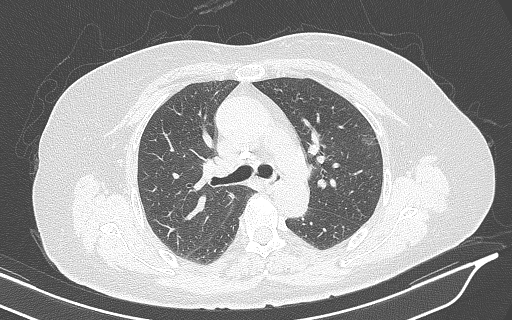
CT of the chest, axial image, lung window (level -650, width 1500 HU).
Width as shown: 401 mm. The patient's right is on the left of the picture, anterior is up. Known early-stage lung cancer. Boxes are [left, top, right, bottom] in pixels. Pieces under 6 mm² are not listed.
Findings: This slice shows a nodule within the left lung, about 14 by 9 mm. Location on the image: [361, 134, 377, 145].
IMPRESSION: In keeping with the known early-stage lung cancer.